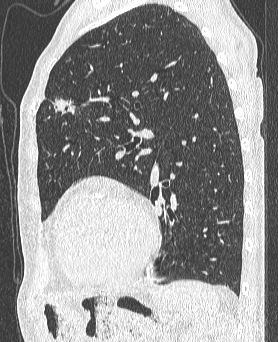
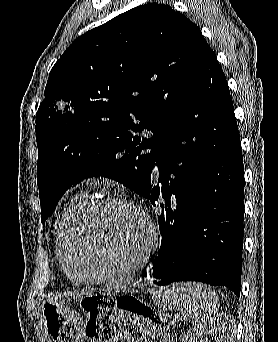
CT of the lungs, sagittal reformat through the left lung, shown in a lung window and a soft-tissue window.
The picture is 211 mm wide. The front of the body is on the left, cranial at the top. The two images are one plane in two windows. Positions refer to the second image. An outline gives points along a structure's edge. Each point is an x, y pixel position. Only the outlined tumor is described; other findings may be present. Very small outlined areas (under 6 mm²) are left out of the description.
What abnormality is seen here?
This plane shows a nodule in the left lung, surrounded by aerated lung, anteriorly, about 2.1 x 1.6 cm. Suspicious for primary lung cancer.
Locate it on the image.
Its edge follows (61, 96) (67, 96) (69, 99) (72, 100) (73, 104) (77, 105) (75, 114) (59, 114) (57, 110) (53, 110) (52, 101) (54, 101) (55, 99) (60, 99).